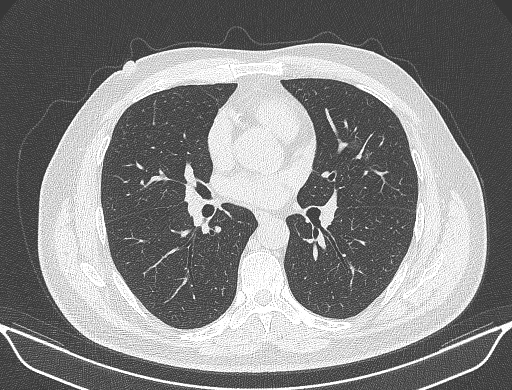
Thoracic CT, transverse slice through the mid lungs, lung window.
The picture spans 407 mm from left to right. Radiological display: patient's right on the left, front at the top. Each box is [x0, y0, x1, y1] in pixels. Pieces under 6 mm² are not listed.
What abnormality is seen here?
There is a nodule within the mid left lung, with aerated lung around it, anteriorly, measuring about 1.9 x 1.5 cm on this slice. Primary lung cancer should be considered.
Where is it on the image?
Its bounding box is [348, 140, 368, 158].